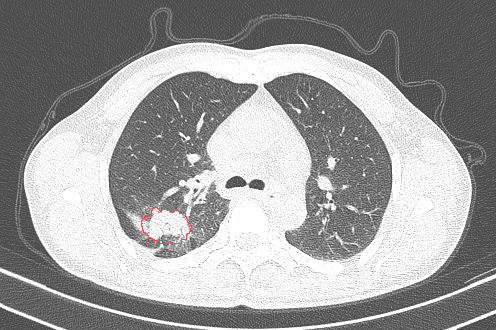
Thoracic CT, transverse slice, lung window settings.
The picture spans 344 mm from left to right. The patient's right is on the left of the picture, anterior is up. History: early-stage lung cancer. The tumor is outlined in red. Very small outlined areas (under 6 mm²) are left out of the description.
Findings: There is a solid mass within the right lung, with aerated lung around it, posteriorly, measuring about 34 x 24 mm on this slice.
Impression: In keeping with the known early-stage lung cancer.